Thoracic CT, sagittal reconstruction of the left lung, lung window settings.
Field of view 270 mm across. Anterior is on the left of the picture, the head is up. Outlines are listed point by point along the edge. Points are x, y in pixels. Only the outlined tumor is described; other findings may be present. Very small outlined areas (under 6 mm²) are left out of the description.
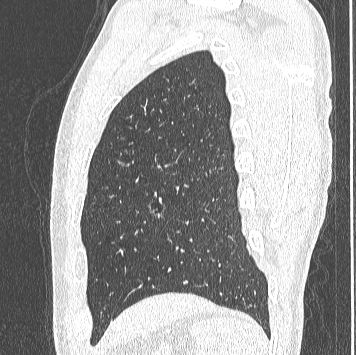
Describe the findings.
A nodule is seen in the left lung, surrounded by aerated lung; it measures about 1.6 x 1.4 cm here. Suspicious for primary lung cancer.
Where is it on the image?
Outline: 148,203 155,204 163,203 164,206 166,207 166,212 161,217 152,217 148,208.